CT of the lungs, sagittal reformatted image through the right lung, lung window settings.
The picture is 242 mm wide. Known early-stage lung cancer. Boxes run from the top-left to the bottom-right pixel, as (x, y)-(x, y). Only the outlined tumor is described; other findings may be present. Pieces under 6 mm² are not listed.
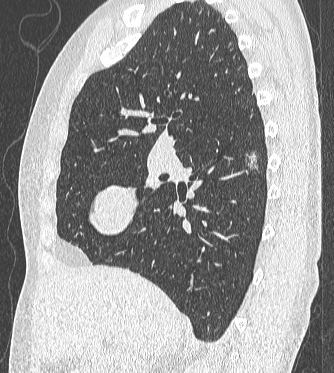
Nodule in the mid right lung, toward the back, about 18 x 12 mm in this plane. Its bounding box is (245, 149)-(258, 172). This is the known early-stage lung cancer.